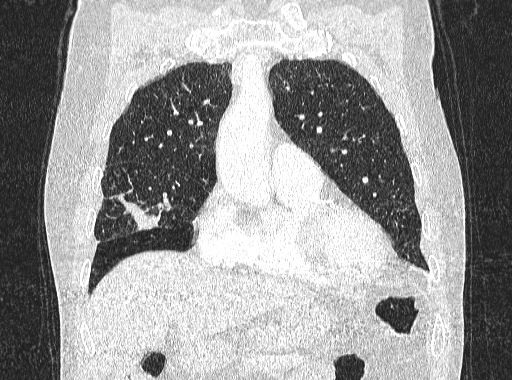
Chest CT, coronal reformatted image, lung window settings.
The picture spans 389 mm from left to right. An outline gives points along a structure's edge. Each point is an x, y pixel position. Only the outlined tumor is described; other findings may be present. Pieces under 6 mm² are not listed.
- Findings: Lesion in the lower right lung, about 19 by 18 mm in this plane. This plane passes near the tumor's edge.
- Position: Its edge follows 138,211 143,211 146,213 148,211 155,211 156,212 155,216 157,217 158,220 157,224 148,228 138,227 135,223 135,215 136,212.